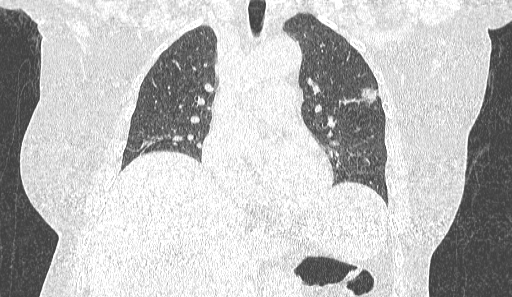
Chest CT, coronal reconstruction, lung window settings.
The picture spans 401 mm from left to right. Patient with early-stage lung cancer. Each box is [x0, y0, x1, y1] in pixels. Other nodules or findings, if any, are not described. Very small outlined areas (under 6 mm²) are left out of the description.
FINDINGS: Nodule within the mid left lung, about 17 x 16 mm in this plane. Location on the image: [361, 87, 378, 104].
Conclusion: In keeping with the known early-stage lung cancer.